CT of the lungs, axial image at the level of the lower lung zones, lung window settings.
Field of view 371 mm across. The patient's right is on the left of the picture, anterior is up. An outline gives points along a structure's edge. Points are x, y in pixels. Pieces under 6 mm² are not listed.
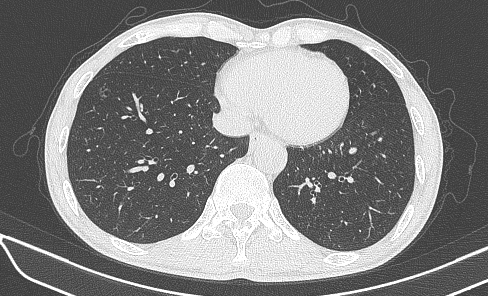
FINDINGS: This slice shows a nodule in the lower right lung, surrounded by aerated lung, anteriorly, about 11 by 7 mm. Its edge follows (102, 85) (106, 86) (106, 89) (104, 91) (108, 93) (107, 97) (104, 97) (99, 92).
Conclusion: Suspicious for primary lung cancer.